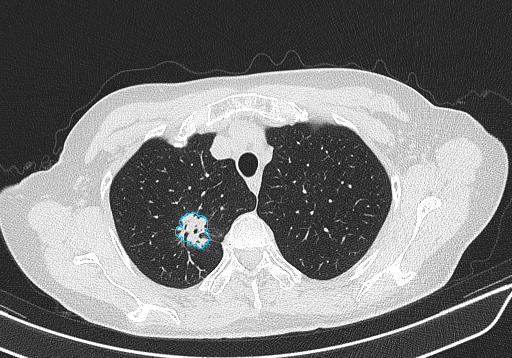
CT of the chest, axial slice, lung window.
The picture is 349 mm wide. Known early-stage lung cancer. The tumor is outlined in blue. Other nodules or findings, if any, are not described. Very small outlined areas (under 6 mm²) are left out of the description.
{"findings": "Solid nodule in the upper right lung, about 25 x 23 mm in this plane.", "impression": "This is the known early-stage lung cancer."}